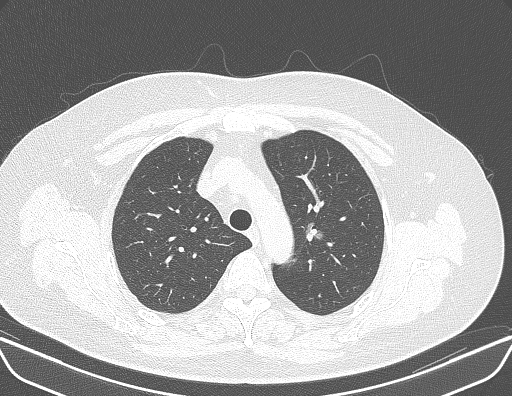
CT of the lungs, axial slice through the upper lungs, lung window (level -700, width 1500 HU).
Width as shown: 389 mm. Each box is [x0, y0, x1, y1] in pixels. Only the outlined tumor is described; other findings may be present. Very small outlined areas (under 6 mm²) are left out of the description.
On this image: Nodule in the upper left lung, surrounded by aerated lung, about 17 by 16 mm in this plane. Position: [304, 223, 323, 244].
Impression: Concerning for primary lung cancer.